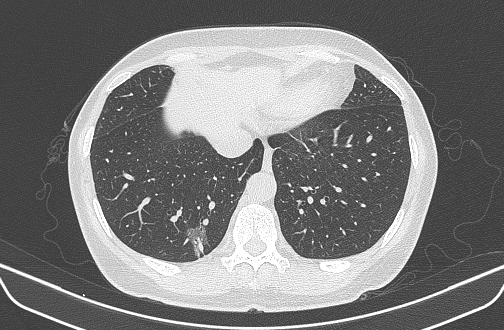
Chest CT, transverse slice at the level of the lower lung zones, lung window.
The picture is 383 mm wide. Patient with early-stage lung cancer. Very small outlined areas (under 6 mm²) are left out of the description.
This slice shows a nodule in the lower right lung, toward the back, about 25 by 19 mm. This is the known early-stage lung cancer.